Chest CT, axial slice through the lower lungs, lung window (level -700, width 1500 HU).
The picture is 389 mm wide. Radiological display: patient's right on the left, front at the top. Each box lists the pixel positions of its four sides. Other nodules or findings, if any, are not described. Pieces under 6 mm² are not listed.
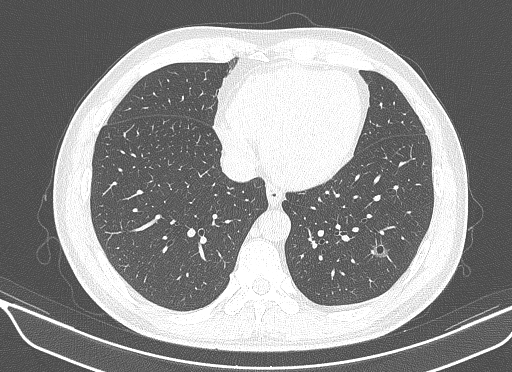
Nodule in the lower left lung, surrounded by aerated lung, posteriorly, about 1.4 x 1.2 cm in this plane. Position: left=371, top=244, right=389, bottom=259. Primary lung cancer should be considered.